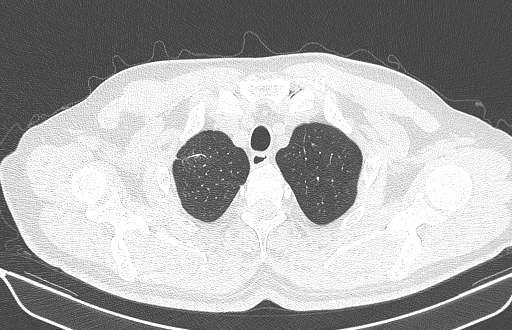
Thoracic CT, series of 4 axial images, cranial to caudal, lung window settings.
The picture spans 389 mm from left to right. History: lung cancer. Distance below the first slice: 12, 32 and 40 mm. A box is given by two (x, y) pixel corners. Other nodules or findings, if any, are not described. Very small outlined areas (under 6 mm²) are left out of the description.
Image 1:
There is a lesion within the upper right lung, with aerated lung around it, measuring about 10 by 9 mm on this slice. The tumor is larger on the slices below. Location on the image: (192, 150)-(204, 160).
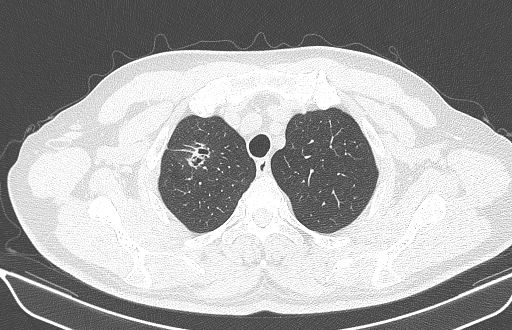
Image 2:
At this level it is about 2.2 x 2.0 cm. Its bounding box is (184, 142)-(211, 168).
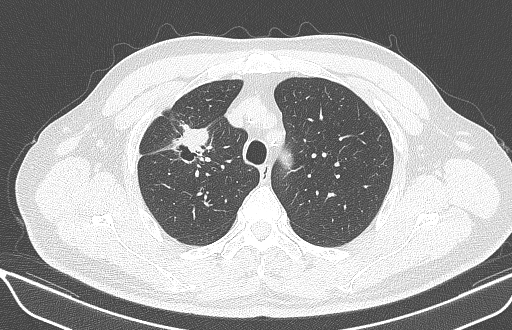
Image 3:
Two separate areas of tumor are outlined on this slice. The tumor lies within the upper right lung, with aerated lung around it. Part 1 measures about 31 by 27 mm. Part 2 measures about 4 x 4 mm. Part 1. Position: (172, 126)-(210, 163). Part 2. Position: (185, 117)-(188, 120).
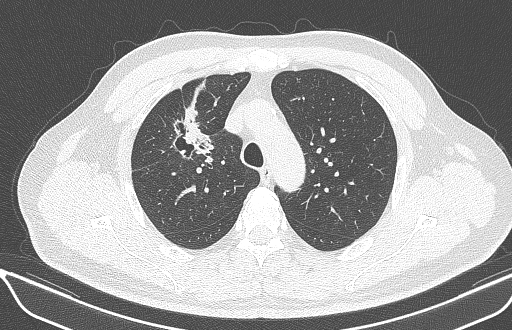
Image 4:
A mass is seen in the upper right lung, surrounded by aerated lung; it measures about 4.0 x 3.2 cm here. Its bounding box is (175, 109)-(213, 159).
Impression: The mass measures 40 x 32 mm at its widest and spans 54 mm craniocaudally. This is the known lung cancer.